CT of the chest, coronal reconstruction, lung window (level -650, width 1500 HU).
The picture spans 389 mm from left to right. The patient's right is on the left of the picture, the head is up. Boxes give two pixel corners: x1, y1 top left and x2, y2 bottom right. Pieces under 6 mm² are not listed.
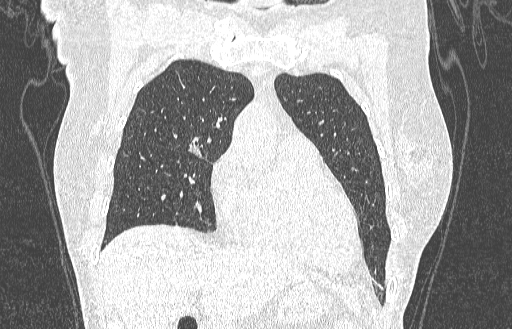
Findings: This plane shows a nodule in the mid right lung, surrounded by aerated lung, about 1.1 x 1.0 cm. Position: x1=188 y1=140 x2=200 y2=153.
Impression: Concerning for primary lung cancer.